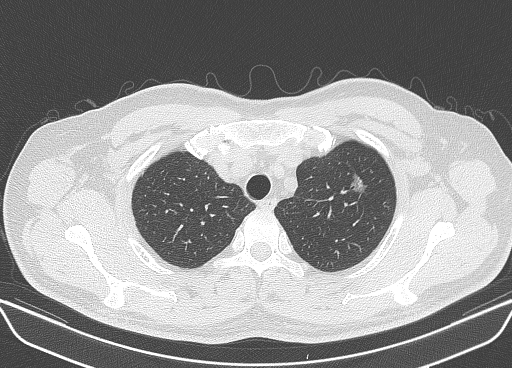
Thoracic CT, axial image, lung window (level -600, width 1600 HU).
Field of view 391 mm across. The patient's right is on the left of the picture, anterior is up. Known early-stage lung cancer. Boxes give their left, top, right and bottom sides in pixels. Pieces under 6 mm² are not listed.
Findings: A nodule is seen within the upper left lung, with aerated lung around it; it measures about 18 x 12 mm here. Position: left=351, top=174, right=369, bottom=194.
IMPRESSION: This is the known early-stage lung cancer.